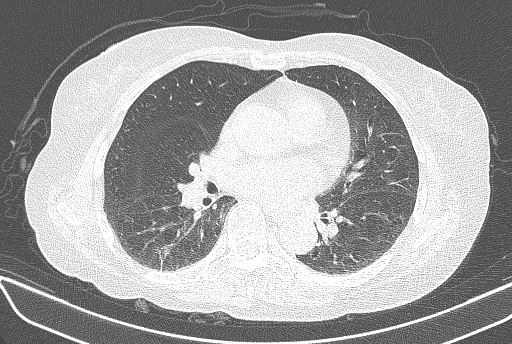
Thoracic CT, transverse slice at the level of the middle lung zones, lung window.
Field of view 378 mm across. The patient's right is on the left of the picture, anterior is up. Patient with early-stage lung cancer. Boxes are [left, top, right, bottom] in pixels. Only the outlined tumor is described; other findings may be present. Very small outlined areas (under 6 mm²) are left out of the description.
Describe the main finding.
There is a nodule within the mid right lung, with aerated lung around it, posteriorly, measuring about 7 x 5 mm on this slice. This slice lies near the upper end of the tumor.
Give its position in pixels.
Position: [159, 248, 167, 254].